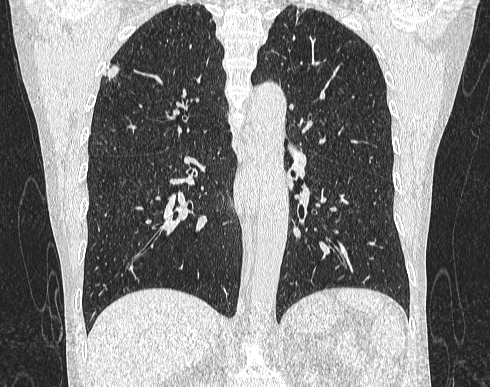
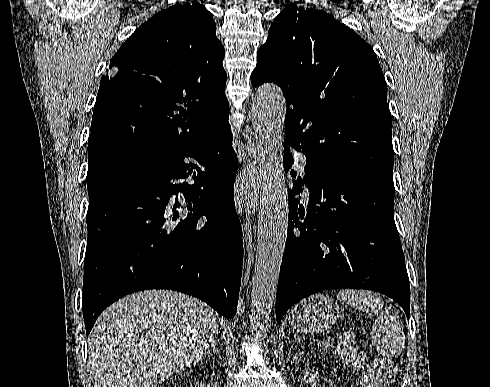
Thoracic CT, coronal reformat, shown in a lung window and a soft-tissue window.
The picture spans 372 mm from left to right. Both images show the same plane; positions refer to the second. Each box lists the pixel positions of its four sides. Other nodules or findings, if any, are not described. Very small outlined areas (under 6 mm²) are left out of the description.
Solid nodule in the upper right lung, about 1.6 x 1.2 cm in this plane. Location on the image: left=107, top=64, right=121, bottom=81. Concerning for primary lung cancer.